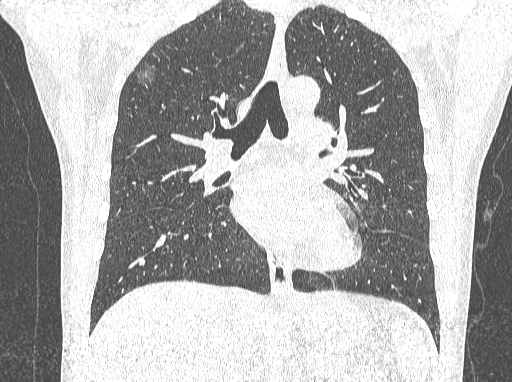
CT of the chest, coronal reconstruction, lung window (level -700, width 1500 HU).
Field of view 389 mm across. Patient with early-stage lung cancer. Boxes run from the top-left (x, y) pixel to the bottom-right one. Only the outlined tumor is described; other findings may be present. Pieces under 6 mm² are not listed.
A pure ground-glass nodule is seen in the upper right lung, surrounded by aerated lung; it measures about 1.6 x 1.5 cm here. Position: (138, 70) to (156, 85). In keeping with the known early-stage lung cancer.